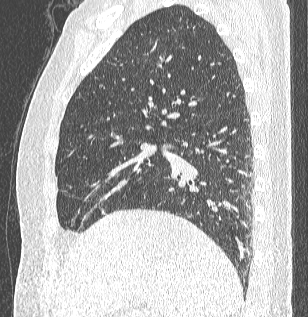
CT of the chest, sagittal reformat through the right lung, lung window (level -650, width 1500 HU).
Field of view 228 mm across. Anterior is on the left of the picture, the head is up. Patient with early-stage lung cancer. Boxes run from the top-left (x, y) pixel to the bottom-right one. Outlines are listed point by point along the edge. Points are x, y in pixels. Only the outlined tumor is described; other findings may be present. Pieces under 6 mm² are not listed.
Three separate areas of tumor are outlined on this plane. The tumor lies in the upper right lung, surrounded by aerated lung. Part 1 measures about 1.2 x 1.0 cm. Part 2 measures about 10 by 7 mm. Part 3 measures about 7 x 4 mm. Part 1. Its edge follows 138,49 141,51 142,54 145,53 147,49 149,50 149,53 146,56 147,60 145,60 142,57 140,58 137,54 135,56 134,51. Part 2. It lies within (156, 53) to (168, 58). Part 3. Outline: 152,38 155,38 155,41 154,44 151,46 150,42. In keeping with the known early-stage lung cancer.